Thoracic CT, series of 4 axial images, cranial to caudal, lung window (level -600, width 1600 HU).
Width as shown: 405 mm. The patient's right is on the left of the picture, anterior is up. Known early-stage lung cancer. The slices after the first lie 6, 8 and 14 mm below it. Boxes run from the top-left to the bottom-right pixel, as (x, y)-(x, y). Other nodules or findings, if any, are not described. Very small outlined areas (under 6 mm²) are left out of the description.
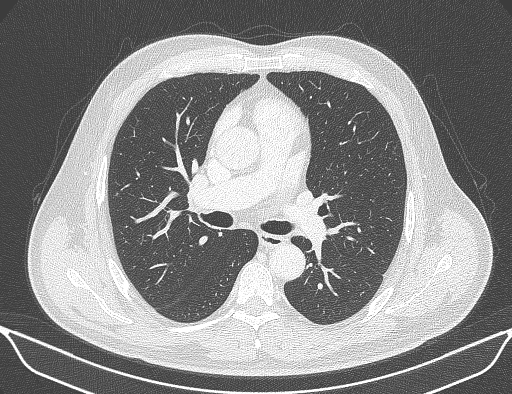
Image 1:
There is a nodule in the mid left lung, surrounded by aerated lung, posteriorly, measuring about 10 by 9 mm on this slice. Its bounding box is (330, 261)-(341, 272).
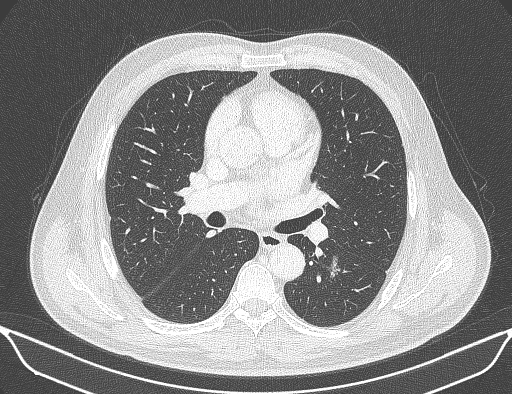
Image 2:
The nodule measures about 1.9 x 1.3 cm here.
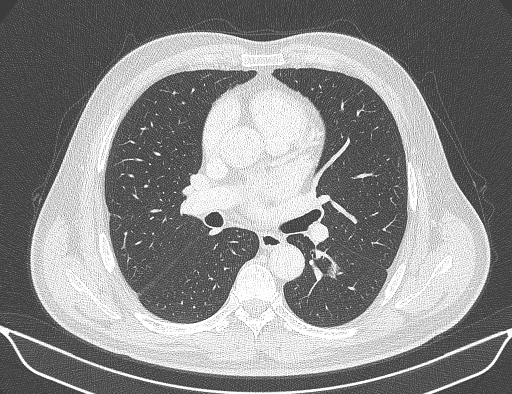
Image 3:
It measures about 1.9 x 1.2 cm on this slice.
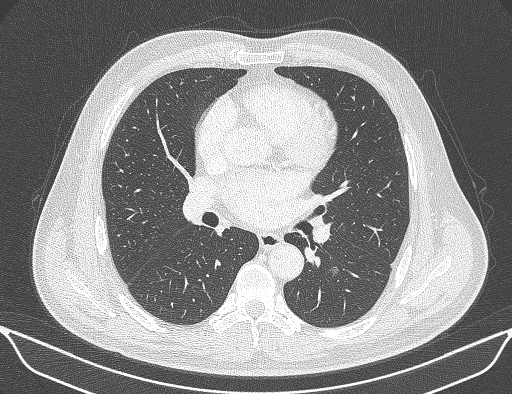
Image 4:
It measures about 10 x 6 mm on this slice. The tumor is larger on the slices above. Location on the image: (327, 268)-(338, 274).
Conclusion: The nodule measures 19 x 12 mm at its widest and spans 16 mm craniocaudally. In keeping with the known early-stage lung cancer.